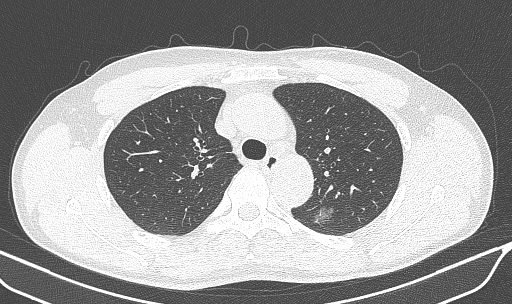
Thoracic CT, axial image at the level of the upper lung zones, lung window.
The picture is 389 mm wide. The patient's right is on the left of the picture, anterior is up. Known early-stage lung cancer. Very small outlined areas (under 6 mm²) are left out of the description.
A pure ground-glass nodule is seen in the upper left lung, surrounded by aerated lung, toward the back; it measures about 2.0 x 1.8 cm here. In keeping with the known early-stage lung cancer.